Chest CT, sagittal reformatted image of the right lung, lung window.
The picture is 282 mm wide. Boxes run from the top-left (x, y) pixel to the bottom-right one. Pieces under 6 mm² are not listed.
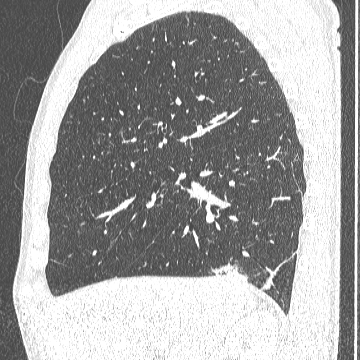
On this image: There is a lesion in the lower right lung, toward the back, measuring about 2.4 x 1.8 cm on this plane. This plane passes near the tumor's edge. It lies within (212, 264) to (241, 281).